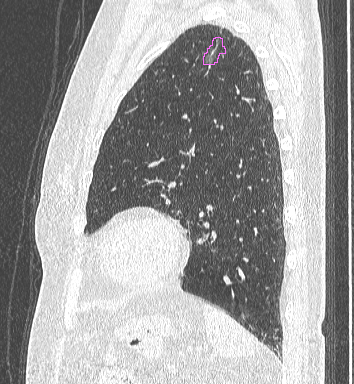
Chest CT, sagittal reformat of the left lung, lung window.
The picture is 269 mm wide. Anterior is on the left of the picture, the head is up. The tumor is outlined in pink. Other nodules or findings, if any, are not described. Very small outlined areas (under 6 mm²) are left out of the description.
{"findings": "There is a nodule within the upper left lung, with aerated lung around it, measuring about 23 x 13 mm on this plane.", "impression": "Primary lung cancer should be considered."}